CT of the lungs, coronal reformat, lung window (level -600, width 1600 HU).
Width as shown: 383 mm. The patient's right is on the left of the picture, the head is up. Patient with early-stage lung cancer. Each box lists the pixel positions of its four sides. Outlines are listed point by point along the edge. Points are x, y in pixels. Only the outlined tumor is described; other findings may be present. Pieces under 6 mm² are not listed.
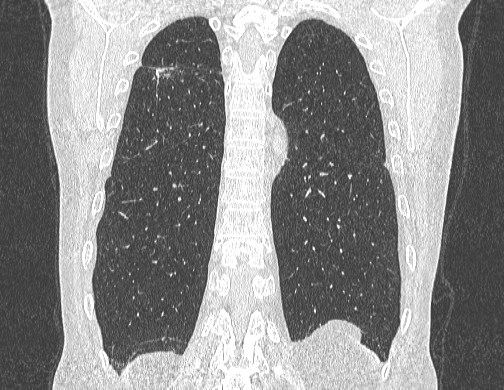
Description: The outlined tumor is cut in two separate parts on this plane. The tumor lies in the upper right lung, surrounded by aerated lung. Part 1 measures about 1.2 x 1.2 cm. Part 2 measures about 5 x 2 mm. Only the margin of the tumor lies in this plane. Part 1. Its bounding box is left=156, top=64, right=169, bottom=77. Part 2. Its edge follows (173, 66) (173, 72) (171, 71) (173, 69).